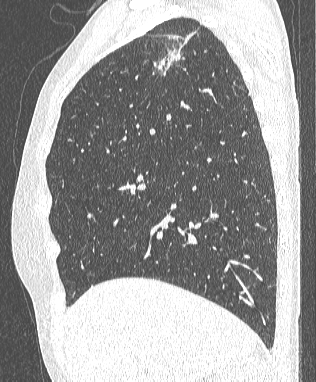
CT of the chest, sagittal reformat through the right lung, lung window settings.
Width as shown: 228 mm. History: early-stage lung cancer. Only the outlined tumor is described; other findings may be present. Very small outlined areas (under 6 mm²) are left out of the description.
FINDINGS: A mass is seen within the upper right lung, with aerated lung around it; it measures about 32 by 18 mm here.
Impression: In keeping with the known early-stage lung cancer.